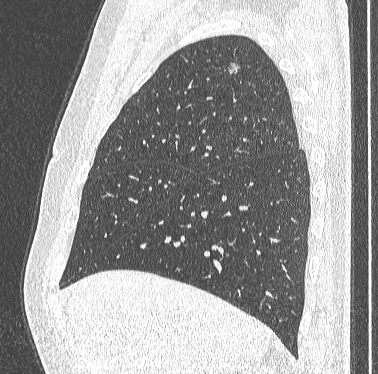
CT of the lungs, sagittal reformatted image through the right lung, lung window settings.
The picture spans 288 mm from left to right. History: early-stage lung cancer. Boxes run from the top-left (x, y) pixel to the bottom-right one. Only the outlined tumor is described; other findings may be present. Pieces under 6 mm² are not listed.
This plane shows a nodule within the upper right lung, with aerated lung around it, about 13 x 10 mm. This plane passes near the tumor's edge. Its bounding box is (226, 60) to (237, 76).